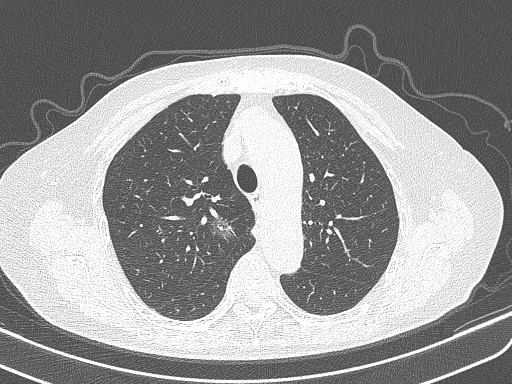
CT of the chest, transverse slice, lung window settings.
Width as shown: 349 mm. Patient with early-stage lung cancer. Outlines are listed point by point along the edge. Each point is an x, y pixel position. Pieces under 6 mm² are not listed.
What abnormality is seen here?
This slice shows a nodule within the upper right lung, about 19 x 14 mm. In keeping with the known early-stage lung cancer.
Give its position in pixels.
Its outline runs through 216,218 222,218 232,224 233,234 231,239 223,240 215,234 210,223.